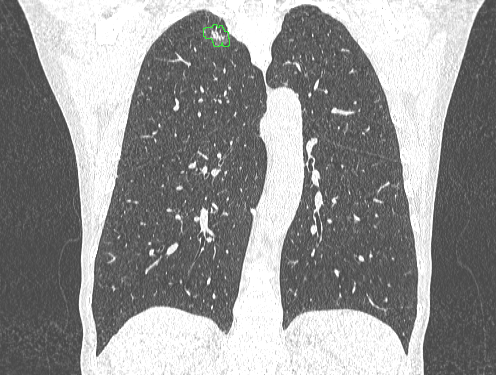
CT of the lungs, coronal reconstruction, lung window (level -700, width 1500 HU).
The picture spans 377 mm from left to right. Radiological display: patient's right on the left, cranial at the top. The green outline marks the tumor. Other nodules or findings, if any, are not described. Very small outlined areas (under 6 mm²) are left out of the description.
Description: A nodule is seen in the upper right lung; it measures about 22 x 15 mm here.
IMPRESSION: Primary lung cancer should be considered.